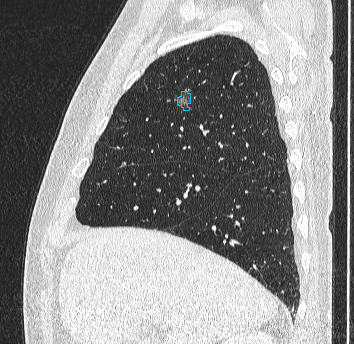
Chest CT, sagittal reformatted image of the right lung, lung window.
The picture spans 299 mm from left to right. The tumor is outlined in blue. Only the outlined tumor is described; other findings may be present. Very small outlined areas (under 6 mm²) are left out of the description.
Nodule within the right lung, with aerated lung around it, about 16 x 12 mm in this plane. Concerning for primary lung cancer.